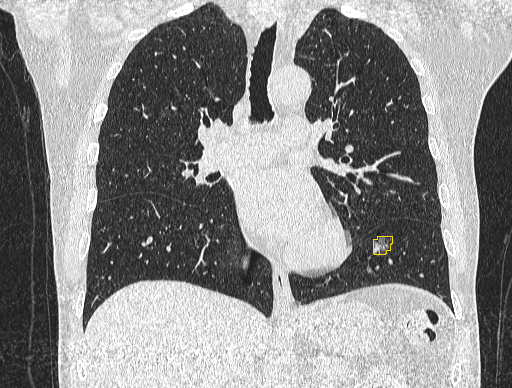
CT of the lungs, coronal reformat, lung window.
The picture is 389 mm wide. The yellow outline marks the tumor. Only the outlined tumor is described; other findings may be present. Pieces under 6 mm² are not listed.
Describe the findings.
There is a nodule within the lower left lung, with aerated lung around it, measuring about 18 x 13 mm on this plane. Primary lung cancer should be considered.